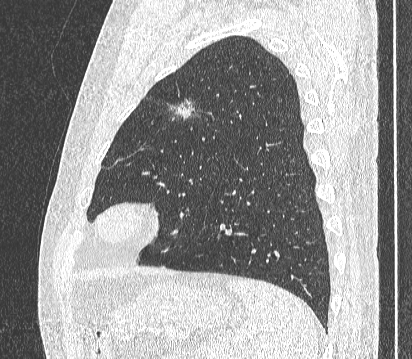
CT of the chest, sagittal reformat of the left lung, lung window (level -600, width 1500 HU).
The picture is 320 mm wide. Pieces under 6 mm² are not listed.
On this image: Lesion in the left lung, surrounded by aerated lung, about 2.7 x 2.4 cm in this plane.
IMPRESSION: Suspicious for primary lung cancer.